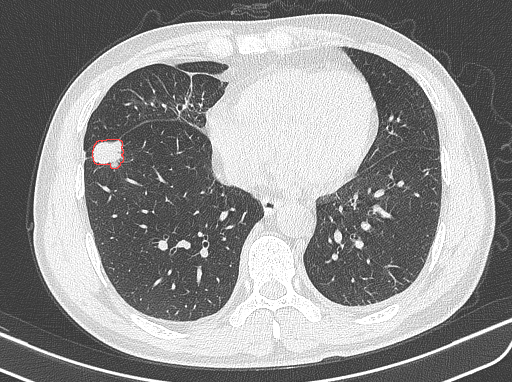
CT of the chest, transverse slice through the lower lungs, lung window (level -600, width 1500 HU).
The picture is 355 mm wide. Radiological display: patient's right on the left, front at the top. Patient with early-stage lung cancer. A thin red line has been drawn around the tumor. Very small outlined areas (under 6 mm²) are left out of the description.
Solid nodule within the lower right lung, with aerated lung around it, about 23 by 22 mm in this plane. This is the known early-stage lung cancer.